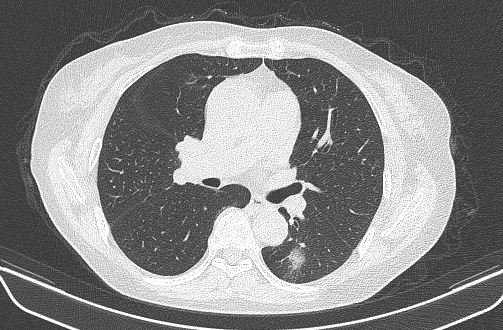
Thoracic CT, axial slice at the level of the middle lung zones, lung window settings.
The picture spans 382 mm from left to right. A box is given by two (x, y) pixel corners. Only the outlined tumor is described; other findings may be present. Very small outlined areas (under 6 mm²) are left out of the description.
On this image: There is a nodule within the mid left lung, with aerated lung around it, posteriorly, measuring about 19 by 16 mm on this slice. Position: (286, 247)-(304, 269).
Impression: Concerning for primary lung cancer.